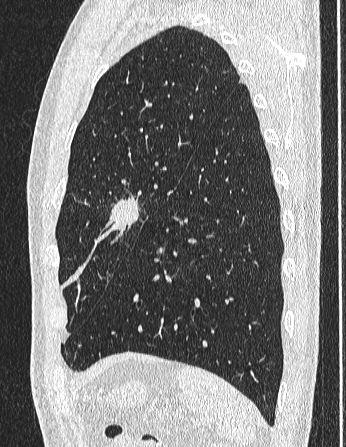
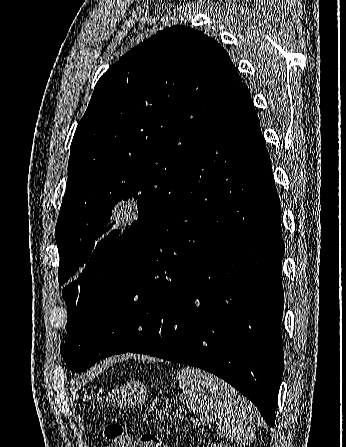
Chest CT, sagittal reformat of the left lung, lung window, then mediastinal window.
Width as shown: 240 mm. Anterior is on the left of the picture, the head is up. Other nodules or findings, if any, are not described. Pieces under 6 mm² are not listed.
This plane shows a solid lesion in the mid left lung, surrounded by aerated lung, about 25 by 20 mm. It has a median CT number of about 15 HU. Concerning for primary lung cancer.